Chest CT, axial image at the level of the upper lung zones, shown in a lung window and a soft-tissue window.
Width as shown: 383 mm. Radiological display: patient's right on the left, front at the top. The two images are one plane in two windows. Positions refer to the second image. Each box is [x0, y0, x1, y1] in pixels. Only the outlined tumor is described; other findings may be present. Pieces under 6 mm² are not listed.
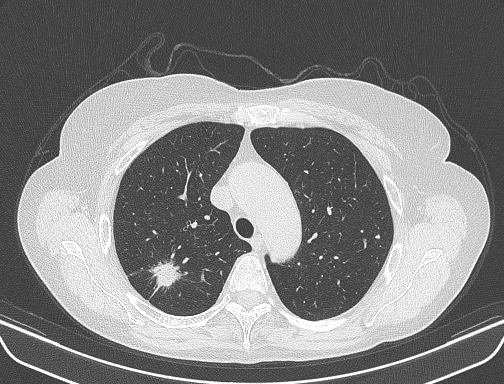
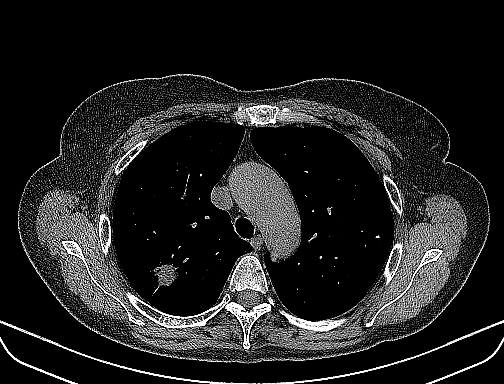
- Findings: This slice shows a solid nodule within the upper right lung, with aerated lung around it, posteriorly, about 23 by 22 mm.
- Position: It lies within [152, 261, 181, 287].
- Impression: Primary lung cancer should be considered.